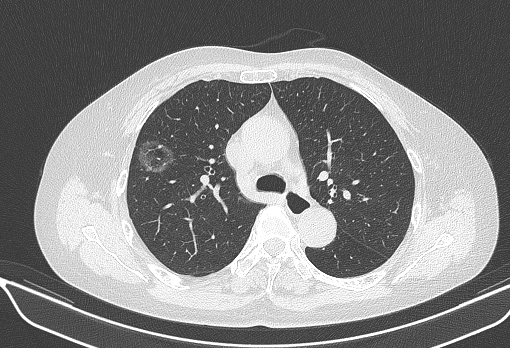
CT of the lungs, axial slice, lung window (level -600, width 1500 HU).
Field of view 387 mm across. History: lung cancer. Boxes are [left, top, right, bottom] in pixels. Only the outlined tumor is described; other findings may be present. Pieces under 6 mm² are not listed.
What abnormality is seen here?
There is a lesion in the right lung, surrounded by aerated lung, measuring about 29 x 27 mm on this slice. In keeping with the known lung cancer.
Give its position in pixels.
Location on the image: [137, 141, 173, 175].